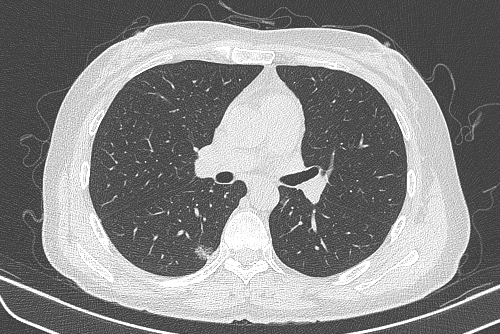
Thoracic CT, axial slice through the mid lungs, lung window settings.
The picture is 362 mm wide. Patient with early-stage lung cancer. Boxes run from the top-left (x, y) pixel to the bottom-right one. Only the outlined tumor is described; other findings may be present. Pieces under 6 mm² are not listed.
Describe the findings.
This slice shows a nodule within the mid right lung, posteriorly, about 15 by 11 mm. This is the known early-stage lung cancer.
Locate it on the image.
It lies within (193, 245) to (213, 259).